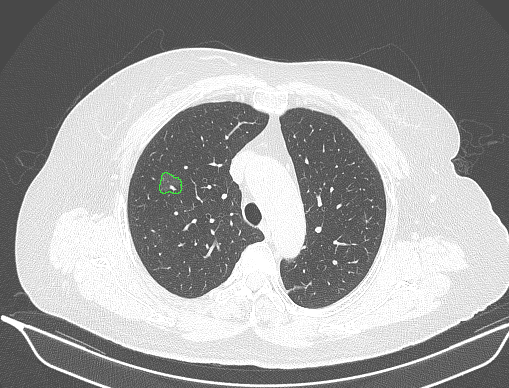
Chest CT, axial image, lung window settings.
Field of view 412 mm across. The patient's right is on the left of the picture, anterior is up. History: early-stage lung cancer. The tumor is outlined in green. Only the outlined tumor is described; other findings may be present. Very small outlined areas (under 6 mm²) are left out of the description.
This slice shows a pure ground-glass nodule within the upper right lung, with aerated lung around it, about 2.0 x 1.8 cm. This is the known early-stage lung cancer.